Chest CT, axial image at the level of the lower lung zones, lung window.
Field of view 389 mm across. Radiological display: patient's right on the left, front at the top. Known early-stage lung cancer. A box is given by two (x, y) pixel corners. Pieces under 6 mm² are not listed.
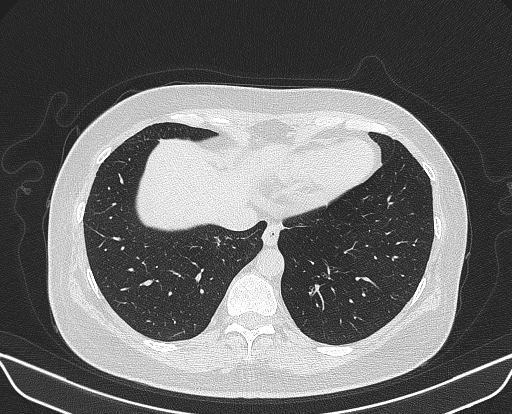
FINDINGS: There is a nodule in the lower right lung, measuring about 15 by 12 mm on this slice. It lies within (214, 235)-(232, 247).
Summary: This is the known early-stage lung cancer.